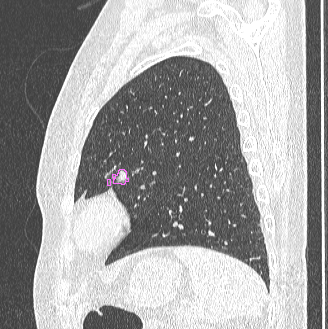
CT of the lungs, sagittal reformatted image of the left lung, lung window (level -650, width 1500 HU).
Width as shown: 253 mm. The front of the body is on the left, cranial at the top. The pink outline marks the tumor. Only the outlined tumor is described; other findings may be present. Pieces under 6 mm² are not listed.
Two separate areas of tumor are outlined on this plane. The tumor lies in the left lung, surrounded by aerated lung. Part 1 measures about 1.2 x 1.0 cm. Part 2 measures about 4 by 2 mm. Primary lung cancer should be considered.